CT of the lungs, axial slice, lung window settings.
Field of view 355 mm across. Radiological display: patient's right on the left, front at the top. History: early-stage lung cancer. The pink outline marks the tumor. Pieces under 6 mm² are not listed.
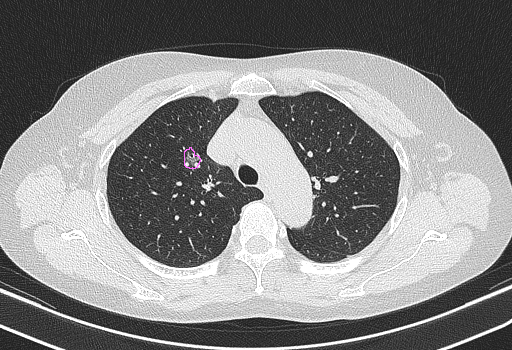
FINDINGS: This slice shows a nodule within the upper right lung, with aerated lung around it, about 1.4 x 1.1 cm.
Impression: In keeping with the known early-stage lung cancer.